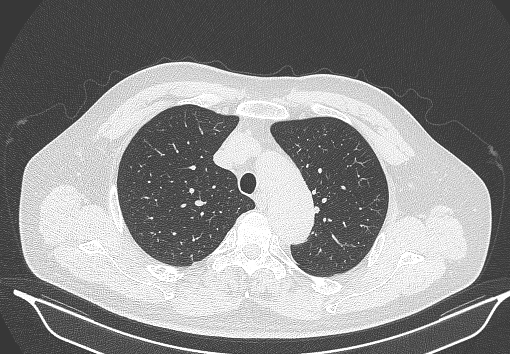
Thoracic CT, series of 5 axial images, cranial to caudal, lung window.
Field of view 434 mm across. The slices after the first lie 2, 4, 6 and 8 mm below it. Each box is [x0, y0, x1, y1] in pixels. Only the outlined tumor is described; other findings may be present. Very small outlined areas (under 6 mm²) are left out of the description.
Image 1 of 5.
A nodule is seen in the upper right lung, anteriorly; it measures about 10 x 9 mm here. It lies within [210, 123, 219, 132].
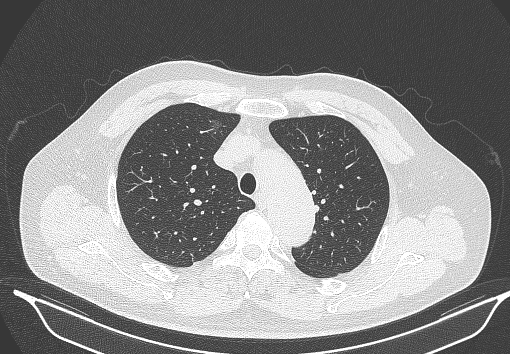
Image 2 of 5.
The nodule measures about 15 by 14 mm here. Position: [207, 120, 221, 135].
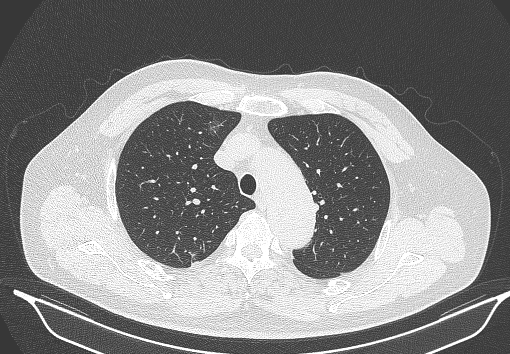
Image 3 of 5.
It measures about 15 by 14 mm on this slice. Position: [207, 120, 221, 135].
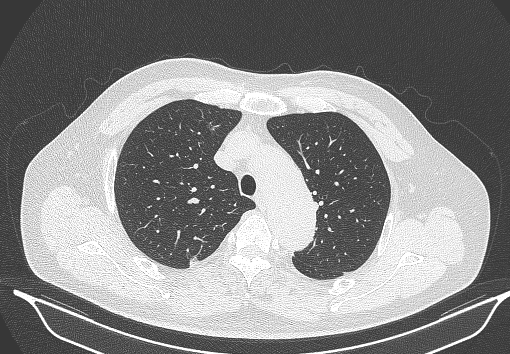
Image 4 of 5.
At this level it is about 11 x 10 mm. It lies within [208, 122, 219, 133].
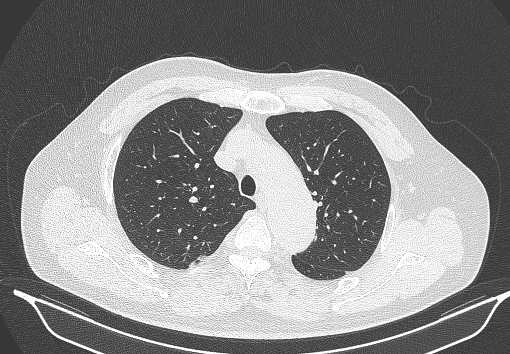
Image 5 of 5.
At this level it is about 9 by 8 mm. Its bounding box is [209, 123, 218, 131].
IMPRESSION: Nodule measuring 15 x 14 mm on its widest slice and 12 mm from top to bottom, volume about 0.9 mL. Concerning for primary lung cancer.